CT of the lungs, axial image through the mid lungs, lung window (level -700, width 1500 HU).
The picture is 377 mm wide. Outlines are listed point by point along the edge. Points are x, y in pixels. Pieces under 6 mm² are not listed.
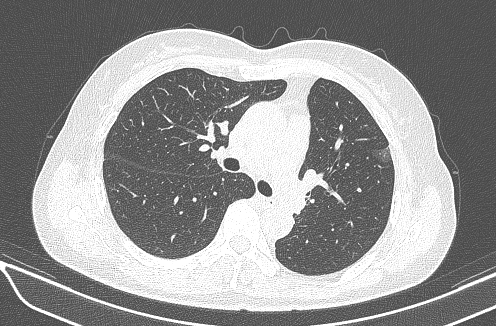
Findings: There is a nodule in the mid left lung, measuring about 1.6 x 1.4 cm on this slice. Its edge follows 384,148 388,149 387,153 389,157 388,158 389,162 386,160 379,159 375,160 374,159 375,155 373,153 373,150.
IMPRESSION: Concerning for primary lung cancer.